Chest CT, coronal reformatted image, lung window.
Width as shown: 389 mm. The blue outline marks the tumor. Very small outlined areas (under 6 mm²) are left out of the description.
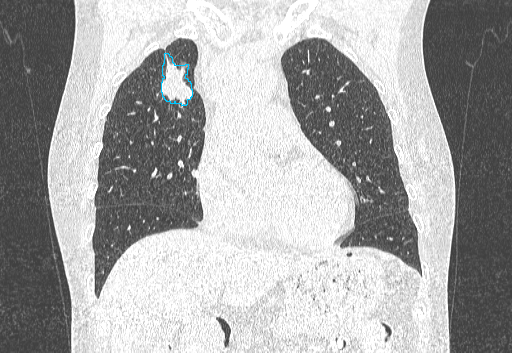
This plane shows a solid nodule in the upper right lung, surrounded by aerated lung, about 42 by 26 mm. Primary lung cancer should be considered.